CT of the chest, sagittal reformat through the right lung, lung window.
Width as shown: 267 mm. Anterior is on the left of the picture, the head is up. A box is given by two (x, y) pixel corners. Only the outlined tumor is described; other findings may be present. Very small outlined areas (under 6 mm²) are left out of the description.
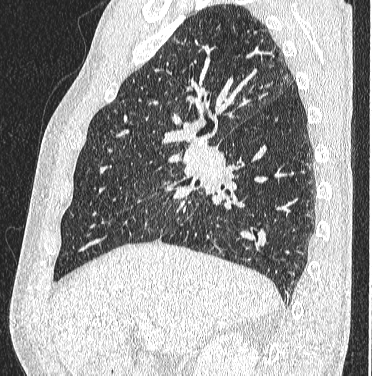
Lesion within the right lung, about 8 x 8 mm in this plane. Only the margin of the tumor lies in this plane. Location on the image: (194, 135)-(203, 144).